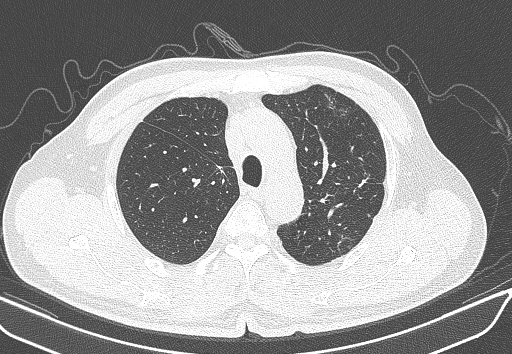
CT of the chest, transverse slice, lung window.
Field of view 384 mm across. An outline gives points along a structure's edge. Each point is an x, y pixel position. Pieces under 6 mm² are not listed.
FINDINGS: A nodule is seen in the upper left lung, surrounded by aerated lung, toward the front; it measures about 1.6 x 1.0 cm here. Outline: 348,107 351,109 350,111 352,114 347,118 344,118 342,114 340,117 337,117 336,114 332,112 333,108 340,108 345,110.
Impression: Primary lung cancer should be considered.